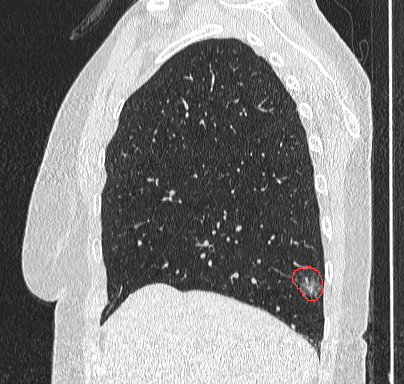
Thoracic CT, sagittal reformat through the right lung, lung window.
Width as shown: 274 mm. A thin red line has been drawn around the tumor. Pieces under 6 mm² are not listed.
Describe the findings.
This plane shows a ground-glass nodule in the lower right lung, toward the back, about 24 by 18 mm. Suspicious for primary lung cancer.